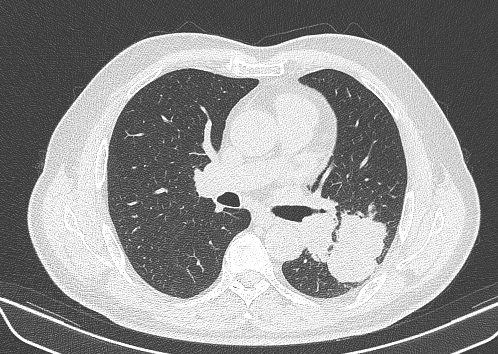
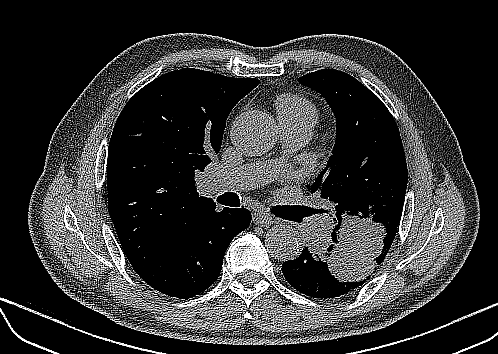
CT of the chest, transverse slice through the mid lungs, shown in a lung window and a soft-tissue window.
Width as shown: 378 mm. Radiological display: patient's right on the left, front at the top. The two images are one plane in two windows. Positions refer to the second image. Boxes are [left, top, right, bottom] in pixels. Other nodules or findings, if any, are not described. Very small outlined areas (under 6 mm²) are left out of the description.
On this image: Solid mass in the mid left lung, posteriorly, about 70 x 62 mm in this plane. It has a median attenuation of about 20 HU. It lies within [306, 198, 388, 282].
Conclusion: Concerning for primary lung cancer.